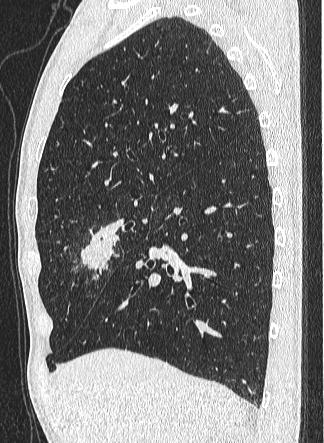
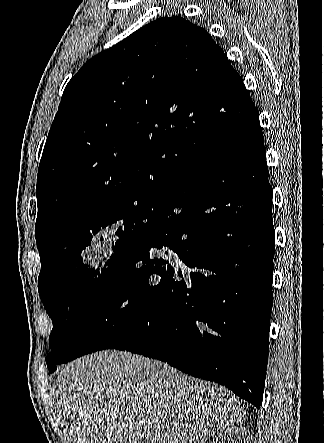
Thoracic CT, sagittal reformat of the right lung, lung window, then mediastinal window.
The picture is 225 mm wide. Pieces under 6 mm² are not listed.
- Findings: There is a mass in the right lung, surrounded by aerated lung, anteriorly, measuring about 31 by 22 mm on this plane.
- Impression: Suspicious for primary lung cancer.